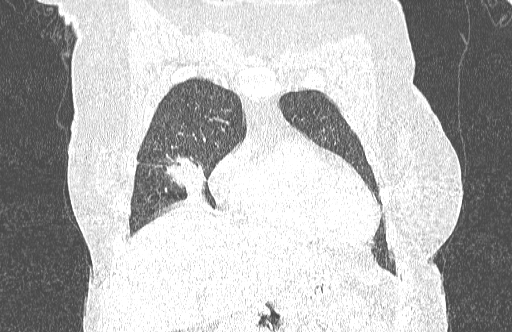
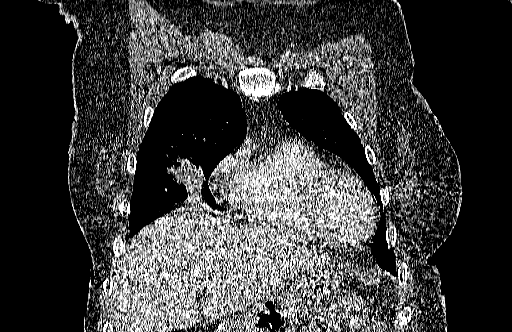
Thoracic CT, coronal reconstruction, lung window, then mediastinal window.
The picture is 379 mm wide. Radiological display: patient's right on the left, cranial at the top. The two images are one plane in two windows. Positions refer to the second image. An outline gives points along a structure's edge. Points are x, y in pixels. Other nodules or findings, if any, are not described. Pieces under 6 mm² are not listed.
Findings: A solid mass is seen in the right lung; it measures about 3.5 x 2.3 cm here. It has a median density of about 40 HU. Its outline runs through (181, 155) (184, 155) (186, 160) (189, 162) (198, 163) (203, 170) (205, 177) (201, 184) (202, 186) (201, 194) (198, 195) (189, 194) (186, 186) (181, 181) (177, 181) (173, 177) (168, 177) (166, 175) (165, 166) (167, 163) (171, 161) (173, 162) (178, 161).
Impression: Primary lung cancer should be considered.